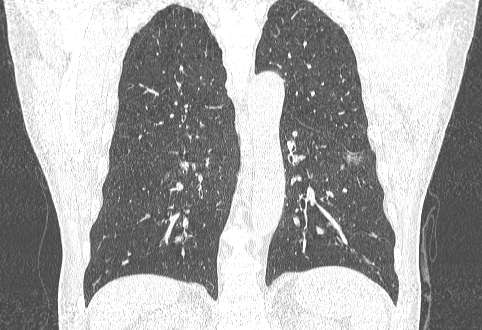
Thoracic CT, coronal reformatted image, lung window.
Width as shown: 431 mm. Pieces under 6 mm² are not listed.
{"findings": "There is a nodule within the mid left lung, with aerated lung around it, measuring about 22 by 21 mm on this plane.", "impression": "Primary lung cancer should be considered."}